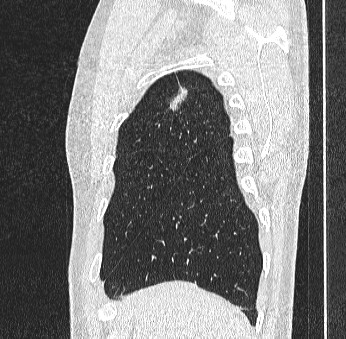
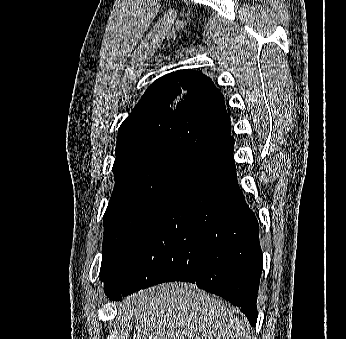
Thoracic CT, sagittal reformatted image of the right lung, lung window, then mediastinal window.
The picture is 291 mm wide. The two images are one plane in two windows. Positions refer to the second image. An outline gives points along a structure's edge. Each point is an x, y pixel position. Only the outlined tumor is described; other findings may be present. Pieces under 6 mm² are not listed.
Findings: There is a solid nodule within the right lung, with aerated lung around it, measuring about 2.1 x 1.1 cm on this plane. Its outline runs through 181,84 184,84 185,86 186,98 181,102 178,102 177,104 172,105 170,102 174,95 178,92 178,88.
Conclusion: Primary lung cancer should be considered.